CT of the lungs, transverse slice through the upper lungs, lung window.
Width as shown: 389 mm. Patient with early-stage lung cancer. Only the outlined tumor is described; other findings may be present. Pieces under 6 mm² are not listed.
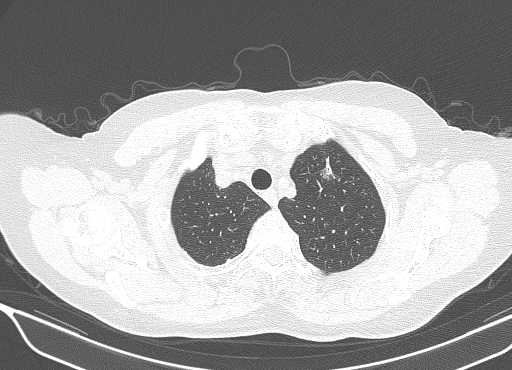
On this image: Nodule in the upper left lung, surrounded by aerated lung, anteriorly, about 1.7 x 1.3 cm in this plane.
IMPRESSION: In keeping with the known early-stage lung cancer.